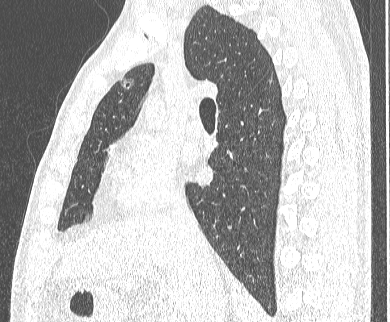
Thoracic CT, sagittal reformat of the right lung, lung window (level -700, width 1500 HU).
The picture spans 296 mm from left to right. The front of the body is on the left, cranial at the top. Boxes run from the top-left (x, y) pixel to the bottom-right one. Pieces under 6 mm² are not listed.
On this image: A nodule is seen within the upper right lung, toward the front; it measures about 1.4 x 1.2 cm here. Position: (120, 75) to (133, 91).
Conclusion: Suspicious for primary lung cancer.